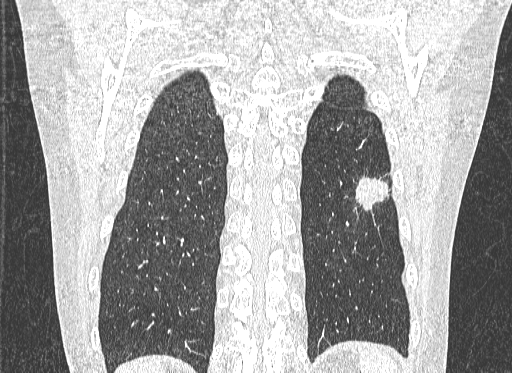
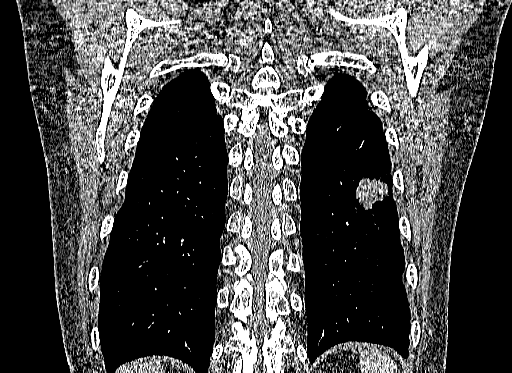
CT of the chest, coronal reformat, shown in a lung window and a soft-tissue window.
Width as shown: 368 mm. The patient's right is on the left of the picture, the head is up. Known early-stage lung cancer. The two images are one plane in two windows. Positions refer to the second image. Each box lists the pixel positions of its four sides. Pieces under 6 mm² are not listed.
This plane shows a solid mass within the mid left lung, with aerated lung around it, about 31 x 24 mm. It has a median CT number of about 40 HU. Its bounding box is left=355, top=175, right=389, bottom=209. This is the known early-stage lung cancer.